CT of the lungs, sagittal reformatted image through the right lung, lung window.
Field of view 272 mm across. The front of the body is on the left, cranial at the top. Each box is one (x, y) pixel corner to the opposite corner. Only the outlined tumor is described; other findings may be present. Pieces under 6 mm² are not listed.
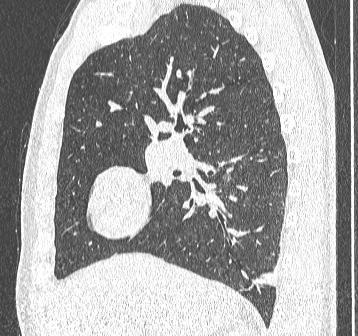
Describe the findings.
Nodule in the right lung, surrounded by aerated lung, toward the back, about 9 by 5 mm in this plane. This plane passes near the tumor's edge.
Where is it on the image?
Position: (223, 170) to (228, 181).